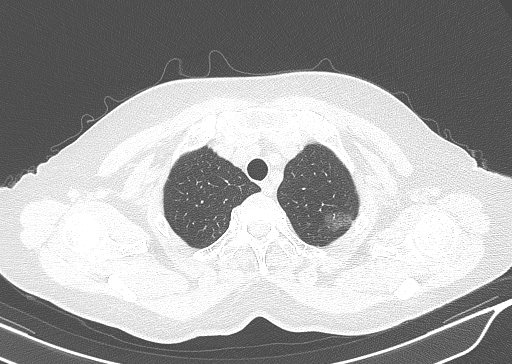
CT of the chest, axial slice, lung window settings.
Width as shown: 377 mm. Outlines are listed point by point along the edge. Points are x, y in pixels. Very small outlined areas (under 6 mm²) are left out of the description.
Findings: This slice shows a ground-glass nodule within the upper left lung, about 2.2 x 1.7 cm. Its edge follows (332, 212) (336, 213) (344, 212) (351, 216) (348, 227) (346, 229) (339, 230) (335, 233) (332, 232) (333, 231) (332, 230) (326, 229) (325, 216) (326, 214).
Summary: Suspicious for primary lung cancer.